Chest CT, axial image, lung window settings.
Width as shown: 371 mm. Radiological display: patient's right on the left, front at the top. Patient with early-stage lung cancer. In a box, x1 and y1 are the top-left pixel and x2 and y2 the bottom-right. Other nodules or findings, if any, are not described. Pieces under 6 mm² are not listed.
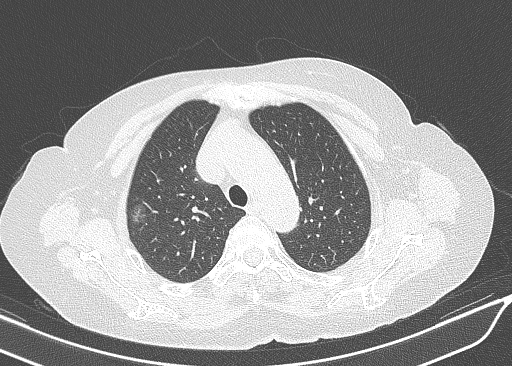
Description: Pure ground-glass nodule within the upper right lung, with aerated lung around it, about 14 by 12 mm in this plane. Location on the image: x1=133 y1=204 x2=147 y2=222.
IMPRESSION: This is the known early-stage lung cancer.